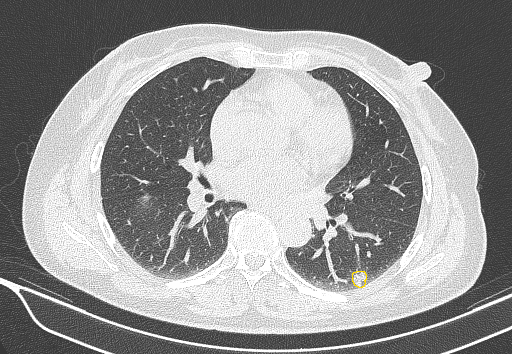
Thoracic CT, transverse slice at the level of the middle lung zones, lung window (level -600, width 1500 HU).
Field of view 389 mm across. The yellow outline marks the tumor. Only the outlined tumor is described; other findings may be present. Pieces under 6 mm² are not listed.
Nodule within the mid left lung, toward the back, about 12 x 11 mm in this plane. Concerning for primary lung cancer.